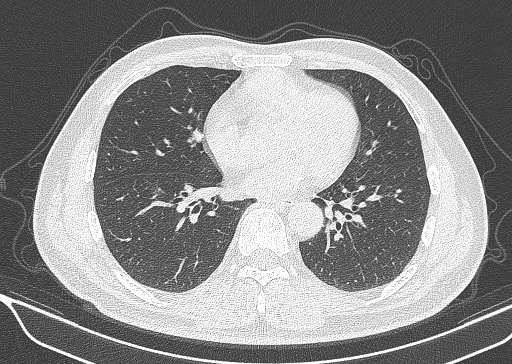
Thoracic CT, axial image, lung window (level -600, width 1500 HU).
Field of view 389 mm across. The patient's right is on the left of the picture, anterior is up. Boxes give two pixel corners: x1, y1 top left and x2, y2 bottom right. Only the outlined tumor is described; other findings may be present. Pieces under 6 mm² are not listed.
On this image: This slice shows a nodule in the right lung, surrounded by aerated lung, about 12 by 11 mm. It lies within x1=150 y1=186 x2=164 y2=198.
Conclusion: Primary lung cancer should be considered.